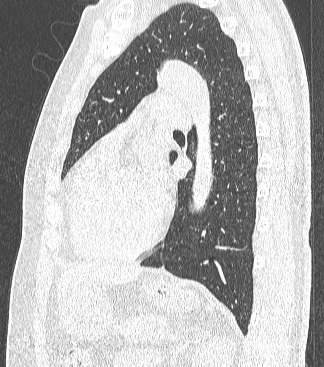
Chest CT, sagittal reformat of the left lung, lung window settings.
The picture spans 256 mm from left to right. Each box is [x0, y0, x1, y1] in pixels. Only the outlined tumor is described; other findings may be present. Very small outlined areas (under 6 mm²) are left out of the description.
- Findings: There is a nodule in the lower left lung, surrounded by aerated lung, measuring about 9 x 6 mm on this plane. This plane passes near the tumor's edge.
- Position: [199, 230, 206, 238].